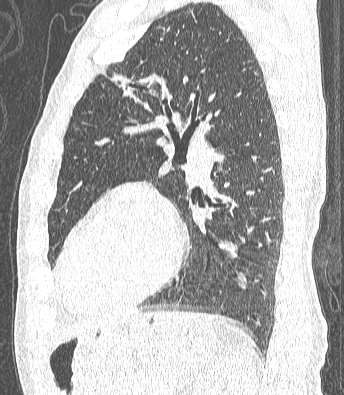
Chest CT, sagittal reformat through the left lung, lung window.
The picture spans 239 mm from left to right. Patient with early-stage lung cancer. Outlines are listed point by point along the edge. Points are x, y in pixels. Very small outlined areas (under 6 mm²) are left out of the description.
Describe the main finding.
Nodule in the upper left lung, surrounded by aerated lung, toward the front, about 23 by 13 mm in this plane. In keeping with the known early-stage lung cancer.
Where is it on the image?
Outline: (114, 72) (116, 72) (117, 74) (122, 74) (124, 76) (128, 75) (128, 77) (132, 79) (132, 96) (126, 96) (125, 91) (122, 91) (114, 83) (111, 83) (108, 80) (107, 75) (113, 74).